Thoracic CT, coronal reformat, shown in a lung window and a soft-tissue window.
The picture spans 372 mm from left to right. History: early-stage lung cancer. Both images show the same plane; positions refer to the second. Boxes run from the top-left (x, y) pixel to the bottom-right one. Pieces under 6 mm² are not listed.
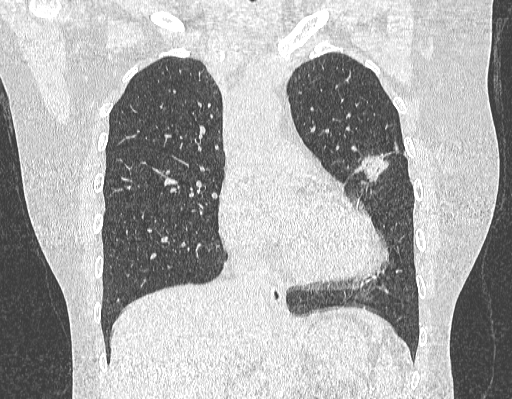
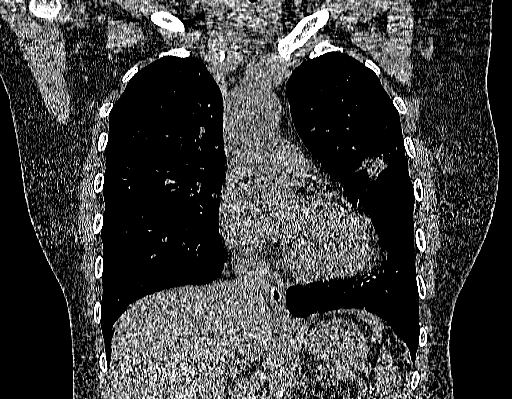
Solid lesion in the mid left lung, surrounded by aerated lung, about 2.8 x 2.1 cm in this plane. It lies within (356, 153) to (391, 182). In keeping with the known early-stage lung cancer.